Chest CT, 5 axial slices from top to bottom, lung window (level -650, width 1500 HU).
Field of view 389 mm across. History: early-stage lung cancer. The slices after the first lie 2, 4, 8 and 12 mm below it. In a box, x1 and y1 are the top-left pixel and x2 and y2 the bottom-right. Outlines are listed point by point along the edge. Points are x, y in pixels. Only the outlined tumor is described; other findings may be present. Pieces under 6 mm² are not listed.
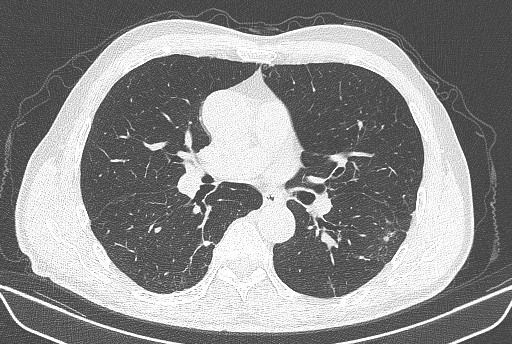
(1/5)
The outlined tumor is cut in two separate parts on this slice. The tumor lies in the mid left lung, surrounded by aerated lung, toward the back. Part 1 measures about 11 by 7 mm. Part 2 measures about 4 x 3 mm. The tumor is larger on the slices below. Part 1. Location on the image: x1=383 y1=232 x2=395 y2=242. Part 2. Position: x1=388 y1=226 x2=390 y2=230.
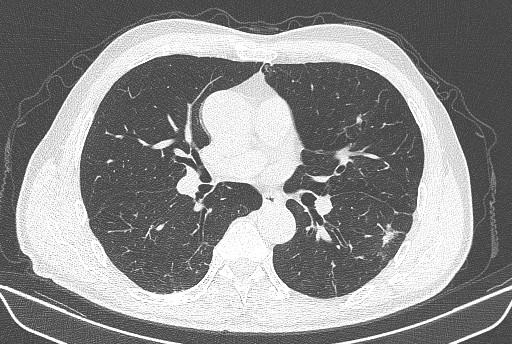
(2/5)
This slice shows a nodule within the mid left lung, with aerated lung around it, toward the back, about 24 by 13 mm. Its outline runs through 389,224 397,233 397,236 390,242 392,244 390,242 388,244 391,249 389,247 388,248 389,253 386,255 387,249 380,244 383,241 381,236 384,229 385,230 385,227.
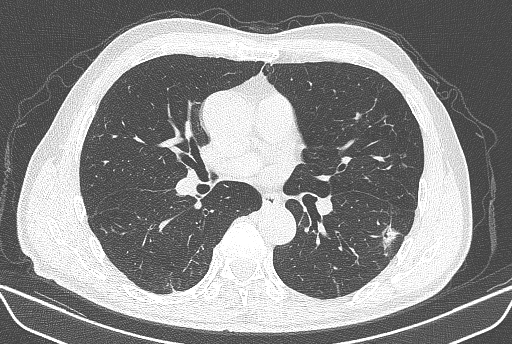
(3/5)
The nodule measures about 25 by 14 mm here. Position: x1=381 y1=226 x2=399 y2=257.
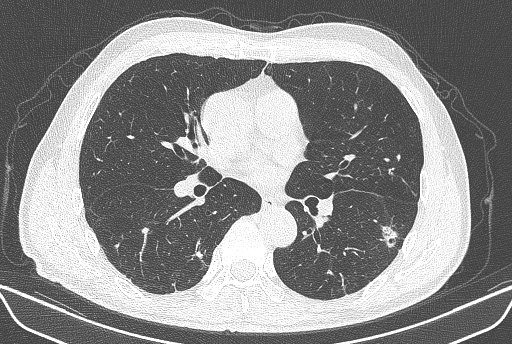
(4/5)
The nodule measures about 19 x 13 mm here. It lies within x1=382 y1=226 x2=398 y2=249.
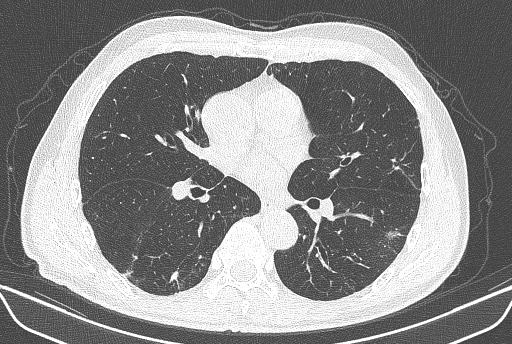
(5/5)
The nodule measures about 11 by 7 mm here. This slice lies near the lower end of the tumor. Location on the image: x1=386 y1=231 x2=399 y2=239.
IMPRESSION: Nodule measuring 25 x 14 mm on its widest slice and 17 mm from top to bottom, volume about 1.9 mL. This is the known early-stage lung cancer.